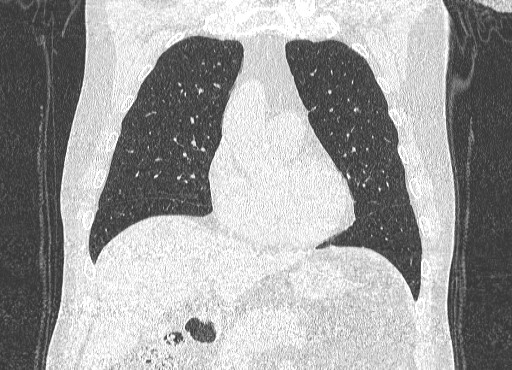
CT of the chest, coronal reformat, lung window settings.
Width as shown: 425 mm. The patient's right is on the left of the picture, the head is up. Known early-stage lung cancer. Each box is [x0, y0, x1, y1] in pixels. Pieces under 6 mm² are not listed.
Findings: A nodule is seen in the left lung, surrounded by aerated lung; it measures about 6 by 5 mm here. Only the margin of the tumor lies in this plane. It lies within [353, 105, 358, 110].